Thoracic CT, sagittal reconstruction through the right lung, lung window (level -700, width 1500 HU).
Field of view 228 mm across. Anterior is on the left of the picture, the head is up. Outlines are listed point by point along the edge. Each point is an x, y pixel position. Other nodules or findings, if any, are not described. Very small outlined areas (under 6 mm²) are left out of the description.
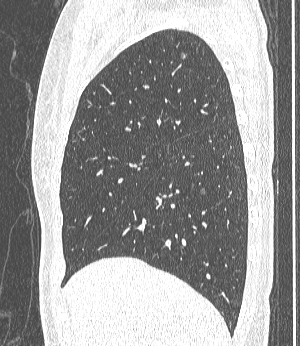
On this image: Nodule within the upper right lung, with aerated lung around it, about 8 by 7 mm in this plane. Only the margin of the tumor lies in this plane. Its outline runs through 181,51 186,51 187,53 187,57 185,60 182,60 180,56.